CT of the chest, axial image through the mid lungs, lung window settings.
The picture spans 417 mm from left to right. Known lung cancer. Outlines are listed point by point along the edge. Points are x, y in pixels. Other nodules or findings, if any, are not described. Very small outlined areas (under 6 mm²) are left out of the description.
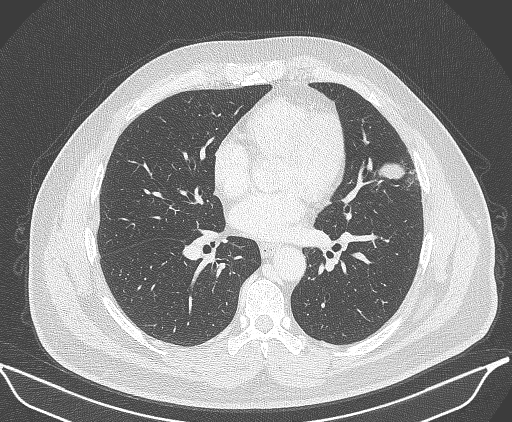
On this image: Mass in the mid left lung, about 3.4 x 2.7 cm in this plane. Outline: 388,159 392,161 405,160 412,164 412,169 407,170 399,179 402,180 408,174 413,174 415,178 410,185 406,186 404,183 399,183 398,178 395,180 395,183 387,183 386,186 377,183 375,179 378,174 377,169.
Impression: This is the known lung cancer.